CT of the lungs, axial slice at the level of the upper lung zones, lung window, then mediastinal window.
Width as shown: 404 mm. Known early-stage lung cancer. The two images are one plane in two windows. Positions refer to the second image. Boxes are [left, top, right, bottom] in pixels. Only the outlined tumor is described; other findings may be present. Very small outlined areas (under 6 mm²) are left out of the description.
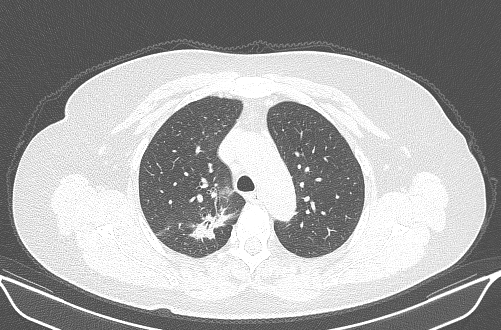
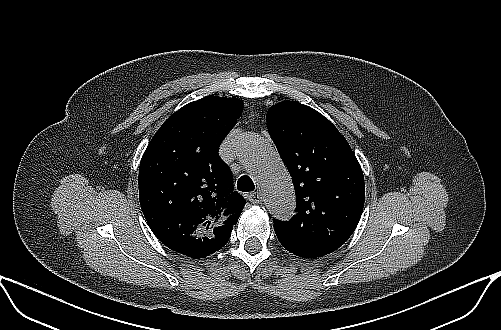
Description: There is a solid mass within the upper right lung, toward the back, measuring about 31 by 19 mm on this slice. Position: [189, 215, 224, 240].
Summary: In keeping with the known early-stage lung cancer.